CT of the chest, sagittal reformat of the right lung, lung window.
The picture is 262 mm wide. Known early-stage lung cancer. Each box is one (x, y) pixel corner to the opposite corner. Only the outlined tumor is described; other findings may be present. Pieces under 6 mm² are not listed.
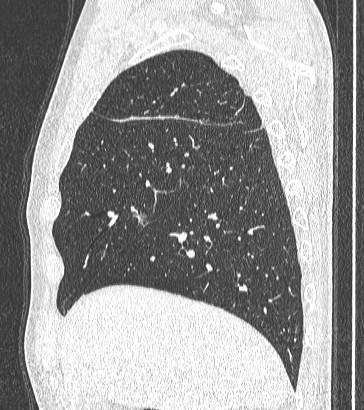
There is a nodule in the right lung, surrounded by aerated lung, measuring about 1.6 x 1.3 cm on this plane. Location on the image: (130, 210) to (149, 224). This is the known early-stage lung cancer.